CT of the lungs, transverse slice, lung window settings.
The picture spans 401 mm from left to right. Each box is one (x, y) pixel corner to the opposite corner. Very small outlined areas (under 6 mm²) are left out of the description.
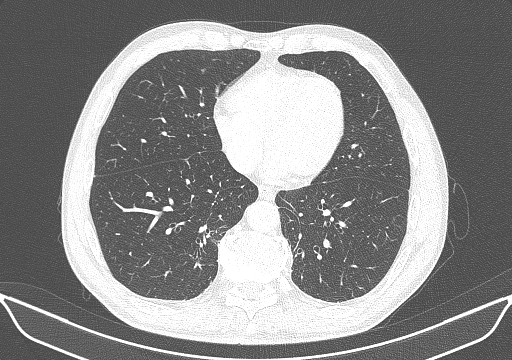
On this image: A lesion is seen within the lower right lung, posteriorly; it measures about 14 by 9 mm here. The tumor is larger on the slices below. It lies within (209, 229) to (221, 244).